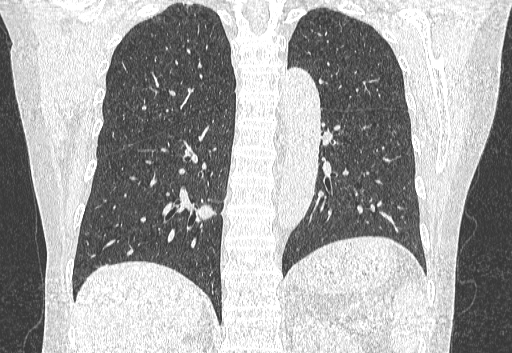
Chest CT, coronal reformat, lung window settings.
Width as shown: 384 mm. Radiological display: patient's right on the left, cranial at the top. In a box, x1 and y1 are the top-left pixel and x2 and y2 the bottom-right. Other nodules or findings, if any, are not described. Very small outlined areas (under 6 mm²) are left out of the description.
Findings: Solid nodule within the lower right lung, about 1.6 x 1.5 cm in this plane. Its bounding box is x1=196 y1=204 x2=216 y2=223.
Impression: Primary lung cancer should be considered.